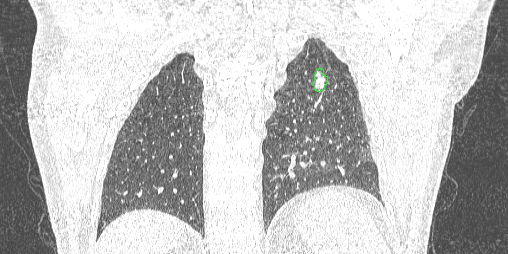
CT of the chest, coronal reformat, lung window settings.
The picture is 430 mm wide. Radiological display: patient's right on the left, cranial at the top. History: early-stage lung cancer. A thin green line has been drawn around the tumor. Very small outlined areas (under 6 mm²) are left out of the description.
- Findings: Solid nodule within the left lung, with aerated lung around it, about 19 by 11 mm in this plane.
- Impression: In keeping with the known early-stage lung cancer.